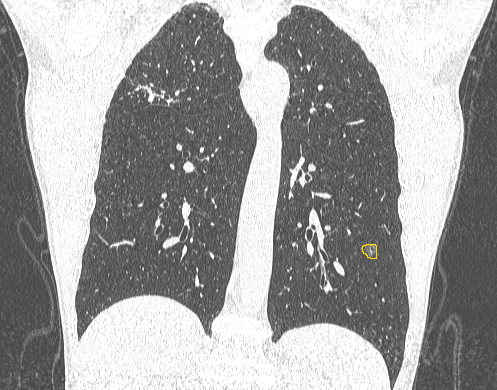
CT of the lungs, coronal reconstruction, lung window.
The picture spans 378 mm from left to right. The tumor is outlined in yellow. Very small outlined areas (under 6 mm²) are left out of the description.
There is a nodule in the lower left lung, surrounded by aerated lung, measuring about 1.3 x 1.0 cm on this plane. Primary lung cancer should be considered.